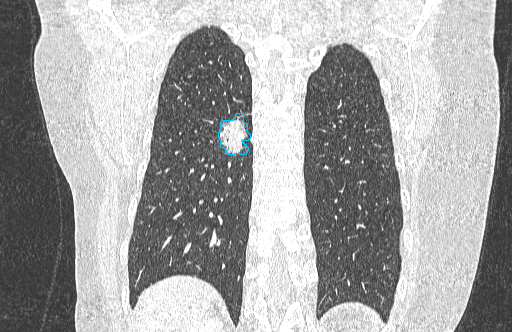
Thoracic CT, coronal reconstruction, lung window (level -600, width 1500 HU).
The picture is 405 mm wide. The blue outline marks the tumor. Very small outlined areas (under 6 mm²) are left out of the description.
- Findings: A solid mass is seen within the mid right lung; it measures about 33 by 26 mm here.
- Impression: Suspicious for primary lung cancer.